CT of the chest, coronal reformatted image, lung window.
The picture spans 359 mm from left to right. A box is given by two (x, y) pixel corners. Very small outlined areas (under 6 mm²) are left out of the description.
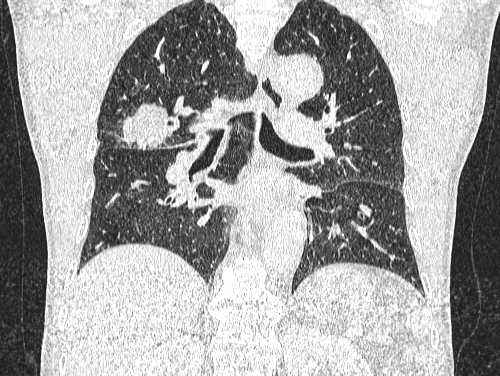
On this image: A solid mass is seen in the mid right lung, surrounded by aerated lung; it measures about 38 x 35 mm here. Position: (121, 100)-(172, 145).
Impression: Primary lung cancer should be considered.